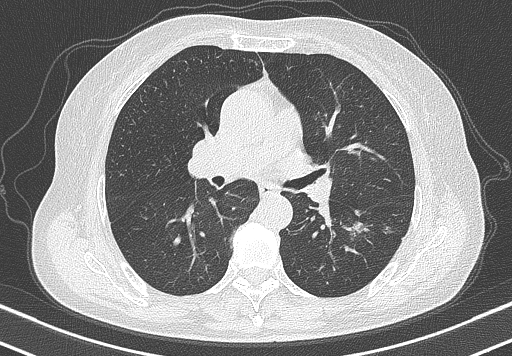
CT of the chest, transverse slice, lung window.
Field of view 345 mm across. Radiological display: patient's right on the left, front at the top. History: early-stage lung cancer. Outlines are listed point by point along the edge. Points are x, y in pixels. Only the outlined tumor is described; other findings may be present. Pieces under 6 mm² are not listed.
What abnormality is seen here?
This slice shows a nodule within the mid left lung, with aerated lung around it, posteriorly, about 12 by 12 mm. This is the known early-stage lung cancer.
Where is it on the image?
Its edge follows 350,221 361,222 361,233 357,236 352,236 349,234 347,228.